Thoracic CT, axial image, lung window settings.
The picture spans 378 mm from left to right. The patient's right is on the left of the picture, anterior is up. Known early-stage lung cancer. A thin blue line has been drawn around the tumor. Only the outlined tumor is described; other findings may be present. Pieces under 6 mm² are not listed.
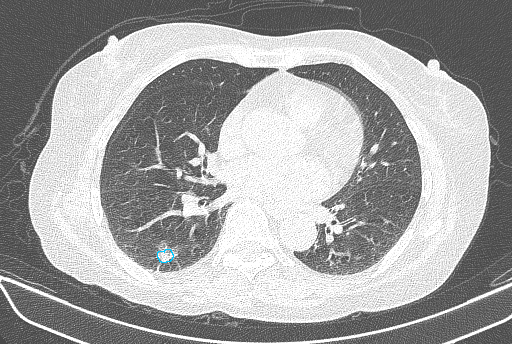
FINDINGS: This slice shows a solid nodule within the right lung, with aerated lung around it, toward the back, about 11 by 10 mm.
IMPRESSION: In keeping with the known early-stage lung cancer.